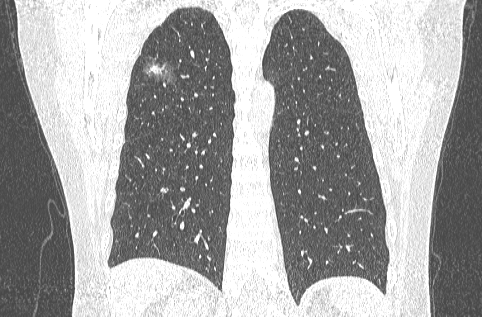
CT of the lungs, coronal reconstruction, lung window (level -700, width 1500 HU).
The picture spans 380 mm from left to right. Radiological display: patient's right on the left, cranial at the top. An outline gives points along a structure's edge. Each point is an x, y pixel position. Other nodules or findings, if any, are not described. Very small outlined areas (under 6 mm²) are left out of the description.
- Findings: This plane shows a nodule in the upper right lung, surrounded by aerated lung, about 28 by 24 mm.
- Position: Its outline runs through 154,60 167,60 175,67 175,71 173,72 175,75 175,80 172,85 167,83 157,83 153,76 150,78 142,78 142,72 145,70 147,62 152,62.
- Impression: Concerning for primary lung cancer.